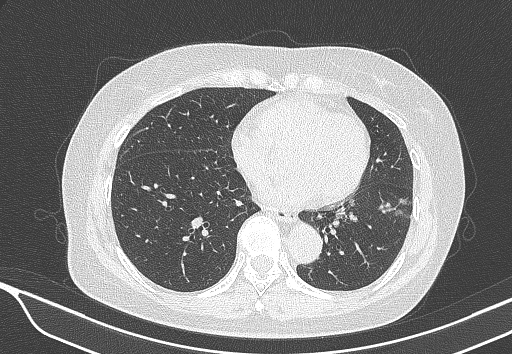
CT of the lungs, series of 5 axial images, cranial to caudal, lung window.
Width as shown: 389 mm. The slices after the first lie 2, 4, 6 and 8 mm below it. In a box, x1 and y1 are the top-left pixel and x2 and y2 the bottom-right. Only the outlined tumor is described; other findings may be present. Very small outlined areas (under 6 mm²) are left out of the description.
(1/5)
A nodule is seen in the lower left lung, surrounded by aerated lung; it measures about 11 by 10 mm here. Position: x1=384 y1=201 x2=397 y2=213.
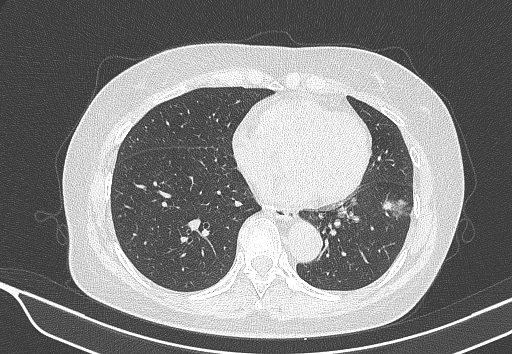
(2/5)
It measures about 1.6 x 1.3 cm on this slice.
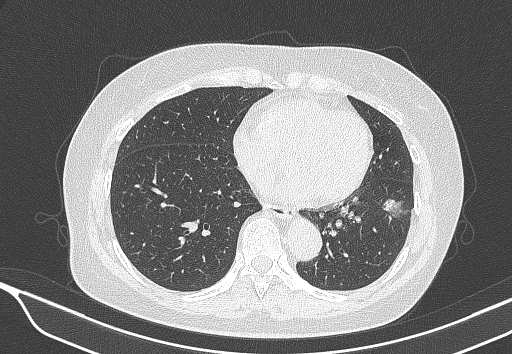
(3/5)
It measures about 1.8 x 1.4 cm on this slice.
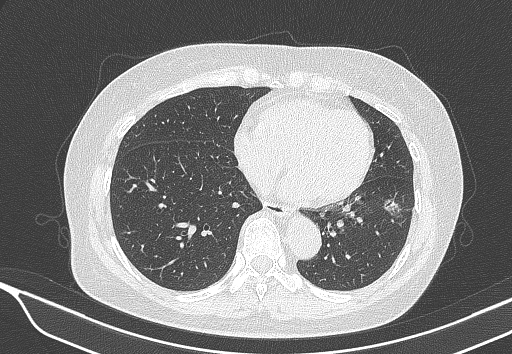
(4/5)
The nodule measures about 16 x 13 mm here.
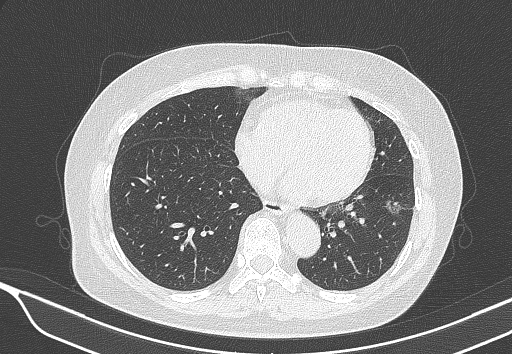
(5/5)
It measures about 1.5 x 1.1 cm on this slice. Its bounding box is x1=385 y1=201 x2=400 y2=215.
Summary: The nodule measures 18 by 14 mm at its widest and spans 13 mm craniocaudally. Concerning for primary lung cancer.